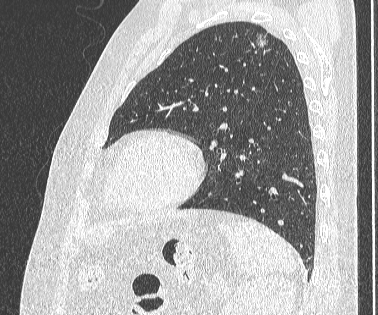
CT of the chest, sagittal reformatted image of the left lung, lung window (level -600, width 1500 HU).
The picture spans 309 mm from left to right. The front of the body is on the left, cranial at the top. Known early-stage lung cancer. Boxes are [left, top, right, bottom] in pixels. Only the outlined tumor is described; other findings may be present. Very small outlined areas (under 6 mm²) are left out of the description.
{"findings": "Nodule within the upper left lung, with aerated lung around it, posteriorly, about 1.3 x 1.1 cm in this plane. Only the margin of the tumor lies in this plane.", "position": "[257, 34, 266, 48]."}